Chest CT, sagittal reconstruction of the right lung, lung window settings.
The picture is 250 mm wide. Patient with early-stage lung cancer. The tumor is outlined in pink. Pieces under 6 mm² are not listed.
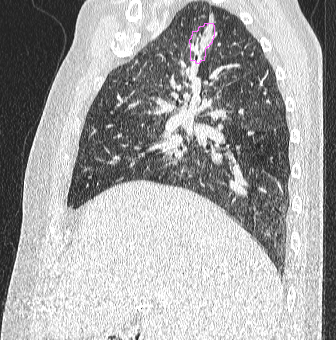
On this image: Solid mass in the upper right lung, surrounded by aerated lung, about 31 x 16 mm in this plane.
Impression: This is the known early-stage lung cancer.